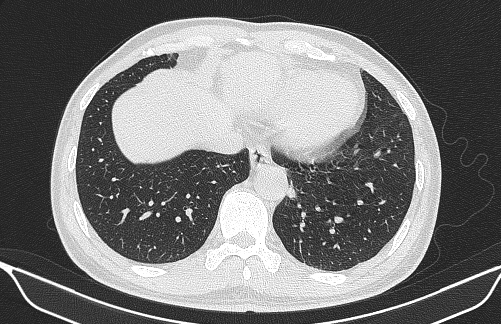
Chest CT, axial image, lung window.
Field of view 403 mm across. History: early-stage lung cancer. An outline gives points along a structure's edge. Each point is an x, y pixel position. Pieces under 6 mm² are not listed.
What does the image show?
Nodule in the lower left lung, about 11 x 9 mm in this plane. In keeping with the known early-stage lung cancer.
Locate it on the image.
Its edge follows 293,187 296,188 297,190 296,192 297,196 296,198 291,199 287,197 286,194.